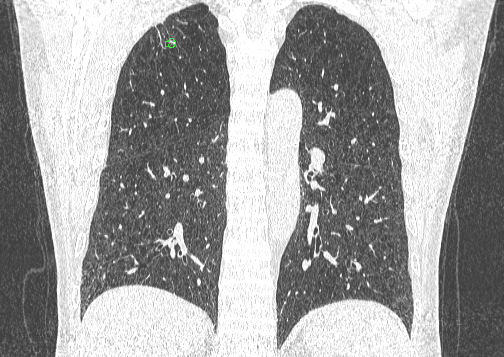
Thoracic CT, coronal reformat, lung window (level -650, width 1500 HU).
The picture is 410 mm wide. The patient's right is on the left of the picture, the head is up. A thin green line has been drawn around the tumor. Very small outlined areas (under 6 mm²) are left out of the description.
FINDINGS: There is a nodule within the upper right lung, with aerated lung around it, measuring about 8 x 7 mm on this plane. This plane passes near the tumor's edge.